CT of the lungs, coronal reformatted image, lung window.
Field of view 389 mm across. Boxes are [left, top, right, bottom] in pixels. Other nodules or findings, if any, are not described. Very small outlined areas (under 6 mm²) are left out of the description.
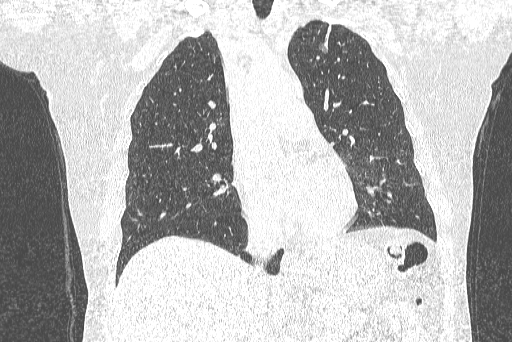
This plane shows a nodule within the upper left lung, with aerated lung around it, about 12 x 8 mm. Only the margin of the tumor lies in this plane. Position: [320, 39, 329, 54].